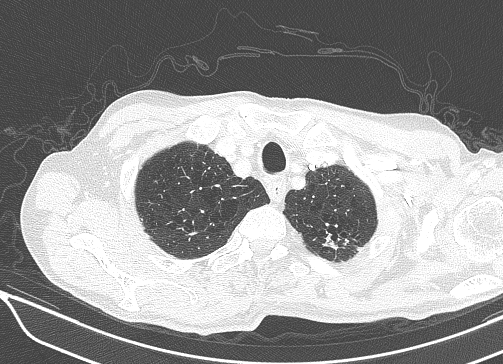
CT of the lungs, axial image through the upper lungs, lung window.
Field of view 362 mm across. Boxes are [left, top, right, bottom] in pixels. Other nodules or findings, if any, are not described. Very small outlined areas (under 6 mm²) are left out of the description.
Description: Nodule in the upper left lung, surrounded by aerated lung, toward the back, about 8 x 5 mm in this plane. This slice lies near the upper end of the tumor. Location on the image: [325, 242, 335, 247].